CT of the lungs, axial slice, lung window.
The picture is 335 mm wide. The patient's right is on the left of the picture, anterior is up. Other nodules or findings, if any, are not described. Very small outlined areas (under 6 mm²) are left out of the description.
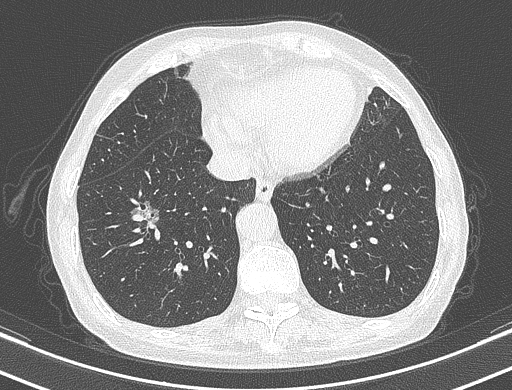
{"findings": "There is a nodule in the lower right lung, surrounded by aerated lung, measuring about 20 by 19 mm on this slice.", "impression": "Suspicious for primary lung cancer."}